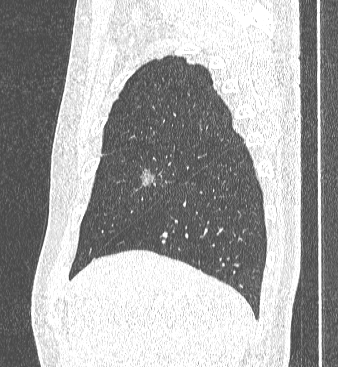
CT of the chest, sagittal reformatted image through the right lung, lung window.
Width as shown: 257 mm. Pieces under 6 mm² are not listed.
Description: There is a nodule in the mid right lung, surrounded by aerated lung, measuring about 19 x 15 mm on this plane.
Conclusion: Primary lung cancer should be considered.